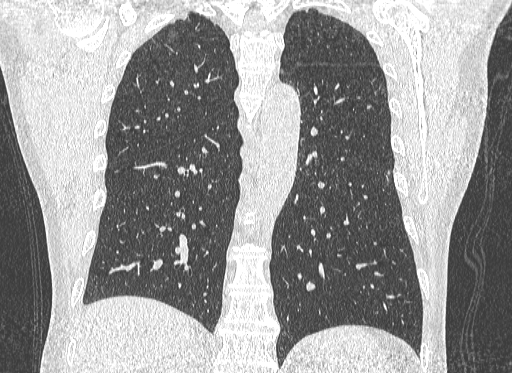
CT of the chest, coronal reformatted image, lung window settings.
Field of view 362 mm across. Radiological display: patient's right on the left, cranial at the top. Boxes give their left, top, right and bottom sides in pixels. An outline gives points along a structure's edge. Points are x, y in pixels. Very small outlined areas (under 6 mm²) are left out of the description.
- Findings: The outlined tumor is cut in three separate parts on this plane. The tumor lies in the upper right lung, surrounded by aerated lung. Part 1 measures about 2.0 x 1.1 cm. Part 2 measures about 4 by 4 mm. Part 3 measures about 4 by 4 mm.
- Position: Part 1. Outline: (171, 28) (174, 28) (176, 31) (181, 31) (182, 36) (175, 37) (173, 40) (173, 44) (171, 44) (170, 46) (159, 47) (159, 42) (163, 39) (168, 38) (167, 36) (163, 36) (163, 33) (167, 33). Part 2. It lies within left=153, top=41, right=156, bottom=44. Part 3. Location on the image: left=171, top=48, right=174, bottom=51.
- Impression: Concerning for primary lung cancer.